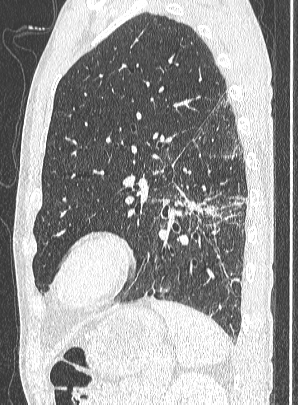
CT of the chest, sagittal reformat through the left lung, lung window settings.
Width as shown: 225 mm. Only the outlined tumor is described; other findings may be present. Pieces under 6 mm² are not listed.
Description: Lesion within the left lung, toward the back, about 18 by 7 mm in this plane. This plane passes near the tumor's edge.